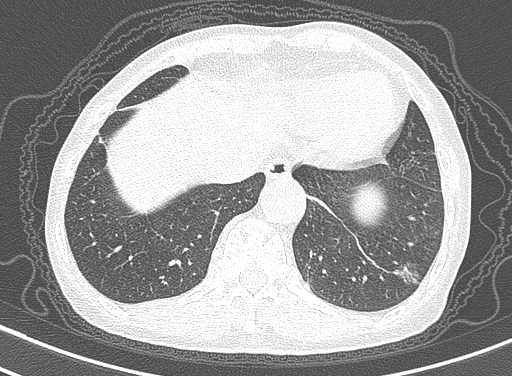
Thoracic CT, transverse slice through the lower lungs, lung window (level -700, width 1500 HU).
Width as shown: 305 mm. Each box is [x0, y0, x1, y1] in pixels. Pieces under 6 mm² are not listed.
- Findings: This slice shows a nodule in the lower left lung, surrounded by aerated lung, posteriorly, about 1.5 x 1.4 cm.
- Position: Its bounding box is [396, 262, 419, 284].
- Impression: Primary lung cancer should be considered.